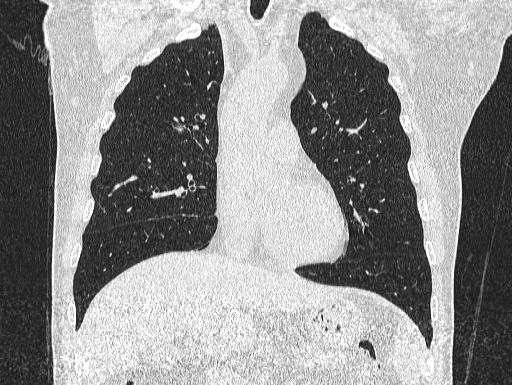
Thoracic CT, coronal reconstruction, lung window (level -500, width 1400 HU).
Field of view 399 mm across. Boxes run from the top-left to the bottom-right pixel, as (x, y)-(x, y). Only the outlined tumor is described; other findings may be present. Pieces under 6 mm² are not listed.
A pure ground-glass nodule is seen in the right lung, surrounded by aerated lung; it measures about 17 by 12 mm here. Its bounding box is (173, 122)-(193, 134). Concerning for primary lung cancer.